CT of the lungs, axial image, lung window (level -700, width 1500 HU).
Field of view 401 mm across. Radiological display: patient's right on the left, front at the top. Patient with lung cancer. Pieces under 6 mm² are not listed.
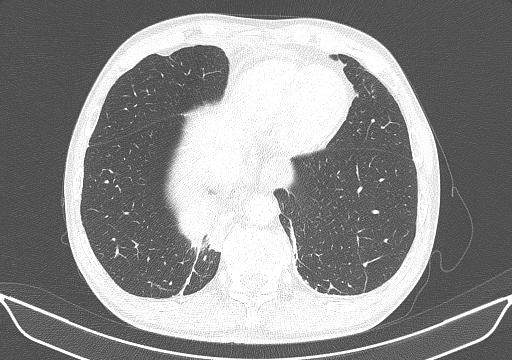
A solid mass is seen in the lower right lung; it measures about 4.8 x 3.8 cm here. This is the known lung cancer.